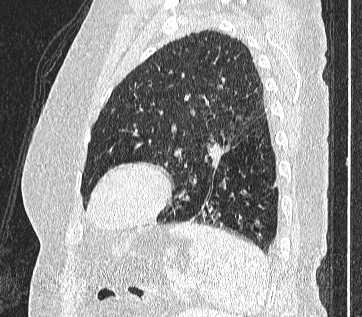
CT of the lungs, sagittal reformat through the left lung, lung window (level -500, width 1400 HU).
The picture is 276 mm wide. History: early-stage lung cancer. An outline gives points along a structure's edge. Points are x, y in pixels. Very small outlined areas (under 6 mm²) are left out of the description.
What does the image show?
A solid nodule is seen in the left lung, surrounded by aerated lung; it measures about 21 x 18 mm here. This is the known early-stage lung cancer.
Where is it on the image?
Its outline runs through (212, 141) (217, 141) (220, 147) (228, 148) (228, 152) (225, 152) (224, 155) (221, 155) (219, 157) (216, 167) (213, 167) (212, 161) (209, 157) (208, 159) (205, 159) (204, 157) (205, 153) (208, 151) (208, 144) (211, 144).